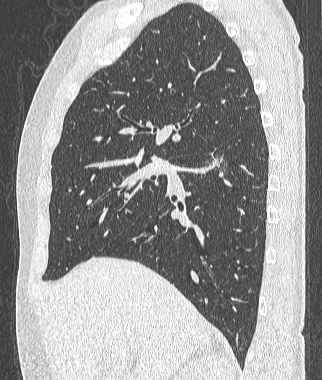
CT of the lungs, sagittal reformatted image of the right lung, lung window settings.
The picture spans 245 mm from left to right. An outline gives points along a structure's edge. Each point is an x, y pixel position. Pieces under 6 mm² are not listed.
Findings: A nodule is seen within the mid right lung, with aerated lung around it, toward the back; it measures about 22 by 22 mm here. Its outline runs through 209,153 222,153 226,155 229,165 227,167 226,173 223,173 221,178 219,178 215,173 205,173 204,170 202,169 202,163 206,161 206,158 208,157.
Conclusion: Primary lung cancer should be considered.